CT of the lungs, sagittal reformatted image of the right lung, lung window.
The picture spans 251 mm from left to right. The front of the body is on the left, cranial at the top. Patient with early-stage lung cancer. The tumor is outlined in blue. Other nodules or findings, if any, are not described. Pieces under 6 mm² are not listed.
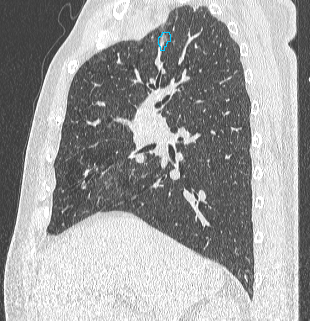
On this image: This plane shows a nodule within the upper right lung, with aerated lung around it, about 15 by 9 mm. Only the margin of the tumor lies in this plane.